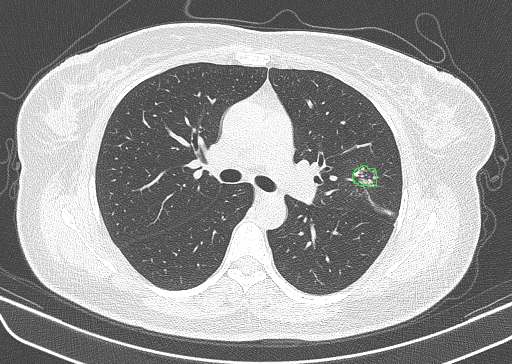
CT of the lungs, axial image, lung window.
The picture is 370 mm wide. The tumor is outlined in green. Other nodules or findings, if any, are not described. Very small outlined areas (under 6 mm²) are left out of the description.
- Findings: Nodule in the left lung, surrounded by aerated lung, about 18 by 14 mm in this plane.
- Impression: Primary lung cancer should be considered.